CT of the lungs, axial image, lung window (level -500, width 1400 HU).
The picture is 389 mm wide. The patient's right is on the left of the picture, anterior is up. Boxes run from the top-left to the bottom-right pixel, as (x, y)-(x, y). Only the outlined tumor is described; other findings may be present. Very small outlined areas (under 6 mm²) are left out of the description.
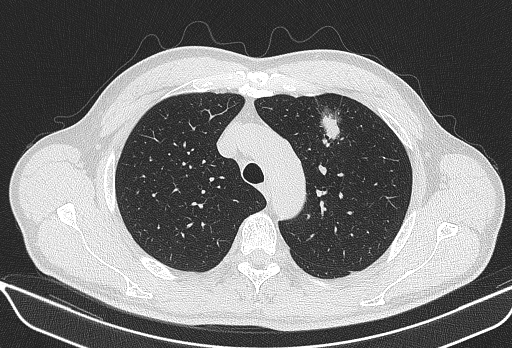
Nodule within the upper left lung, with aerated lung around it, toward the front, about 3.0 x 2.0 cm in this plane. It lies within (319, 108)-(344, 145). Suspicious for primary lung cancer.